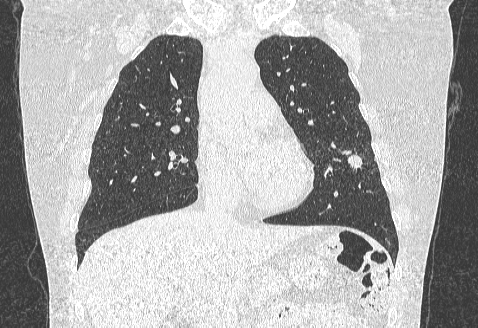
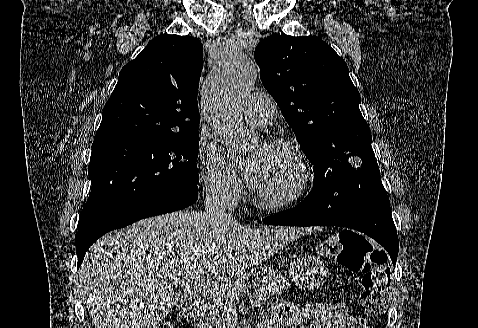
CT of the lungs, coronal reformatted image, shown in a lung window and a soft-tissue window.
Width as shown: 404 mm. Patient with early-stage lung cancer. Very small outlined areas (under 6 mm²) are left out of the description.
FINDINGS: There is a solid nodule within the mid left lung, with aerated lung around it, measuring about 22 x 13 mm on this plane.
Impression: In keeping with the known early-stage lung cancer.